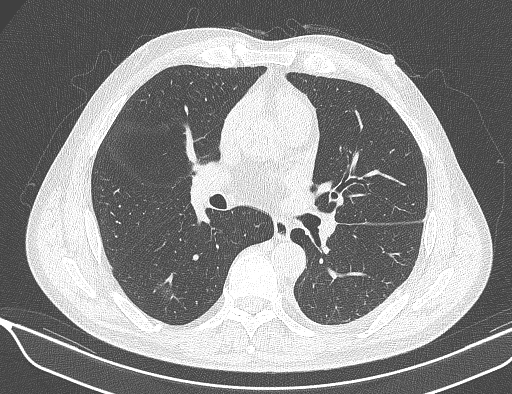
Chest CT, axial slice, lung window settings.
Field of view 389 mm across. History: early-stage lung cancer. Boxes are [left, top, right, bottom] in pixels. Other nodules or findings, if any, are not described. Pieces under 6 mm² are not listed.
Findings: Nodule within the mid right lung, with aerated lung around it, posteriorly, about 12 by 10 mm in this plane. The tumor is larger on the slices above. Position: [160, 287, 172, 302].